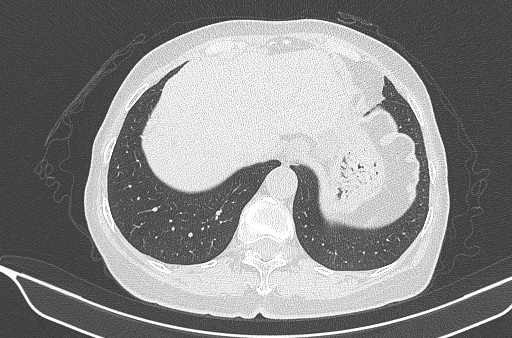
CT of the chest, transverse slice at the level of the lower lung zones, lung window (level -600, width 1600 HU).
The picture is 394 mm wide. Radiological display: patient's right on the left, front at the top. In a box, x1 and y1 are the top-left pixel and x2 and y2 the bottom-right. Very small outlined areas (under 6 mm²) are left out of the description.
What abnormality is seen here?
There is a nodule in the lower right lung, surrounded by aerated lung, measuring about 4 x 3 mm on this slice. This slice lies near the upper end of the tumor.
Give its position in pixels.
It lies within x1=219 y1=211 x2=221 y2=214.